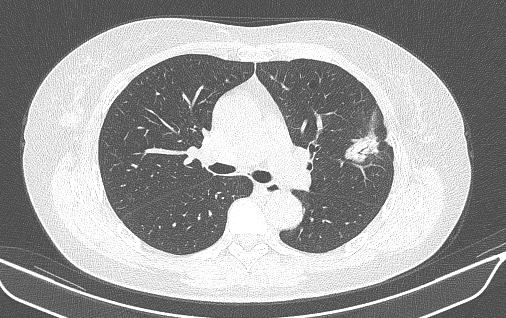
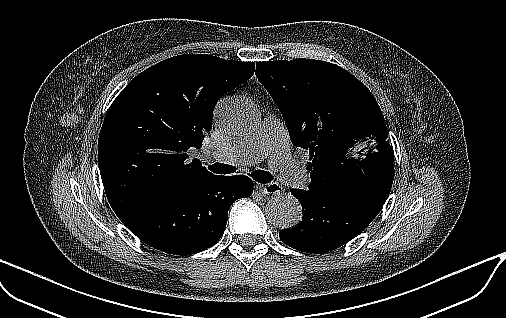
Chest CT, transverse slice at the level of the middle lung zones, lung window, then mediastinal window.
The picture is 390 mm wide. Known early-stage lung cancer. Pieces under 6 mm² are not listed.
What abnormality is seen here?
A solid lesion is seen in the mid left lung, surrounded by aerated lung; it measures about 2.9 x 2.1 cm here. This is the known early-stage lung cancer.